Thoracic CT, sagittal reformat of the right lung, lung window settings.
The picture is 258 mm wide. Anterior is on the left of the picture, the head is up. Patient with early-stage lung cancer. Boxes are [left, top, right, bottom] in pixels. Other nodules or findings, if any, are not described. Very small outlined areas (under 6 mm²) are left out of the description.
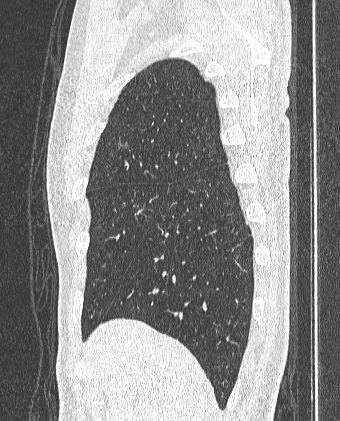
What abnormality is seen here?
There is a nodule in the mid right lung, surrounded by aerated lung, anteriorly, measuring about 11 x 7 mm on this plane. Only the margin of the tumor lies in this plane.
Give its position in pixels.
Position: [115, 141, 128, 148].